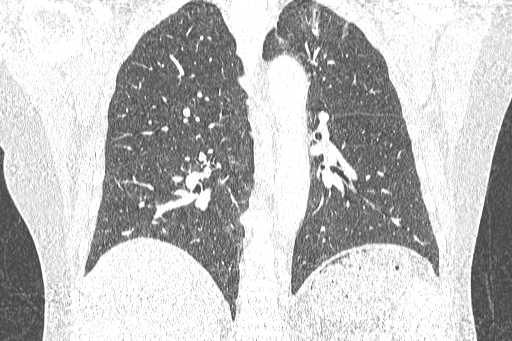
Chest CT, coronal reconstruction, lung window settings.
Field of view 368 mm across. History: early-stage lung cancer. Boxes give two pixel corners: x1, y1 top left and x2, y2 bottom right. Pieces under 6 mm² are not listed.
Description: This plane shows a lesion in the upper left lung, surrounded by aerated lung, about 9 by 8 mm. Only the margin of the tumor lies in this plane. Position: x1=312 y1=26 x2=321 y2=35.